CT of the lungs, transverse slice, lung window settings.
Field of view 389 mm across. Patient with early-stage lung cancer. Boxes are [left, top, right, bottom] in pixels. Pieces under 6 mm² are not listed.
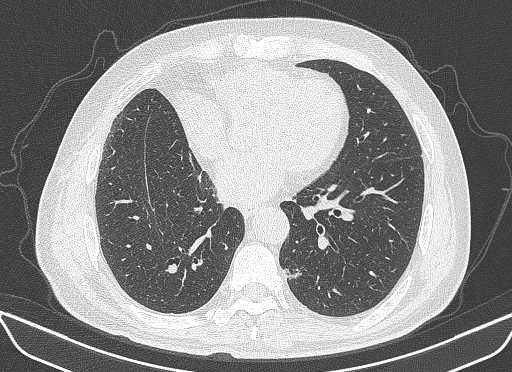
On this image: This slice shows a nodule in the lower left lung, posteriorly, about 1.4 x 1.1 cm. Position: [286, 268, 302, 280].
Impression: In keeping with the known early-stage lung cancer.